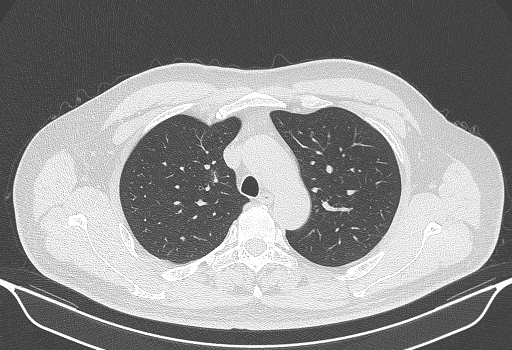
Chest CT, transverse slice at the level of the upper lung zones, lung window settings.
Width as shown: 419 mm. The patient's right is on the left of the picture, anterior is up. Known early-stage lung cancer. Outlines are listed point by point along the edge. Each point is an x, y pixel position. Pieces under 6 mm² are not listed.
{"findings": "There is a nodule in the upper right lung, surrounded by aerated lung, measuring about 9 by 7 mm on this slice.", "position": "Its outline runs through 212,171 214,171 217,174 218,176 217,179 213,179 208,175.", "impression": "In keeping with the known early-stage lung cancer."}